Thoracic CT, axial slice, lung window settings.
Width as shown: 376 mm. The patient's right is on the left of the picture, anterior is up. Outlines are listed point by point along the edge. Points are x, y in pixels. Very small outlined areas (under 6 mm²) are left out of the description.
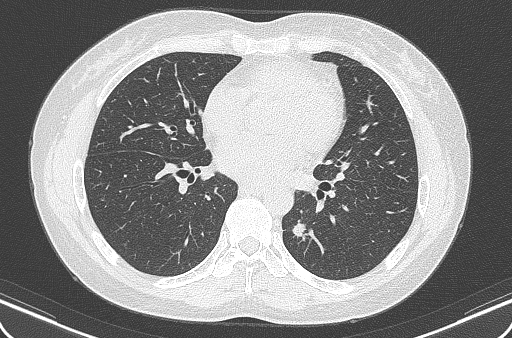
FINDINGS: Solid nodule in the left lung, toward the back, about 1.1 x 1.1 cm in this plane. Outline: (298, 224) (305, 225) (305, 235) (296, 235) (293, 232) (295, 225).
Summary: Primary lung cancer should be considered.